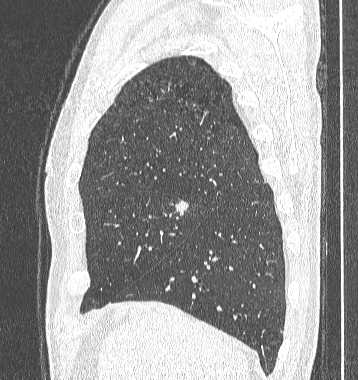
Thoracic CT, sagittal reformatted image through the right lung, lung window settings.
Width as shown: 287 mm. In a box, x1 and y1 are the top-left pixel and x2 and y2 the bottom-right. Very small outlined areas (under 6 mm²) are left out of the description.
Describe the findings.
There is a solid nodule within the right lung, with aerated lung around it, measuring about 13 x 11 mm on this plane. Suspicious for primary lung cancer.
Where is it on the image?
Location on the image: x1=175 y1=199 x2=187 y2=213.